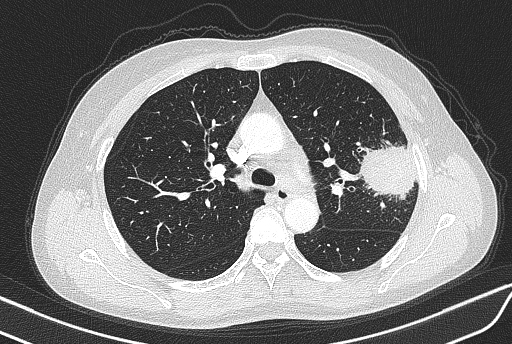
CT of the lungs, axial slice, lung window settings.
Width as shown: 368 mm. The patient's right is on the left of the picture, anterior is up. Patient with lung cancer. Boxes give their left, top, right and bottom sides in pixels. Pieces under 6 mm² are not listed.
A solid mass is seen within the left lung; it measures about 43 x 41 mm here. Position: left=362, top=145, right=415, bottom=196. This is the known lung cancer.